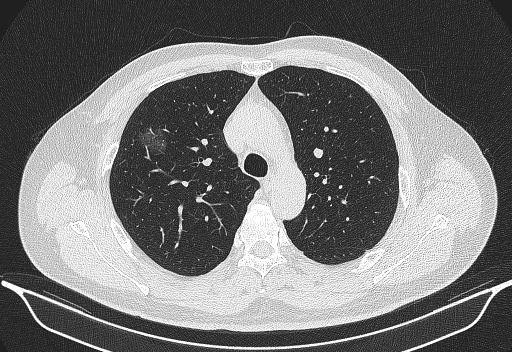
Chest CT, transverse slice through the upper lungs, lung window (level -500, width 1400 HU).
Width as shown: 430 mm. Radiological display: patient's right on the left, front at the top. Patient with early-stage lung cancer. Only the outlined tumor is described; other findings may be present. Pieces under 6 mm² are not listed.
This slice shows a lesion in the upper right lung, surrounded by aerated lung, about 28 by 23 mm. In keeping with the known early-stage lung cancer.